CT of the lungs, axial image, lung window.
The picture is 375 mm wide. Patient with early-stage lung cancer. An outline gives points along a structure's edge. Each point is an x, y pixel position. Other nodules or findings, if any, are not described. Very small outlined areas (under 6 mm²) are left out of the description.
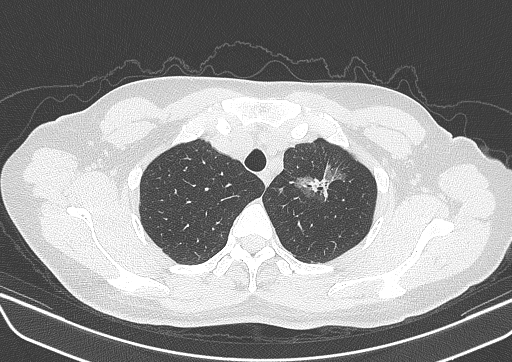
FINDINGS: This slice shows a mass in the upper left lung, about 38 by 26 mm. Its edge follows 333,164 343,171 346,176 345,179 338,182 332,181 327,189 329,192 327,197 323,195 315,201 310,198 307,199 297,187 296,180 305,176 310,179 316,176 321,177 325,172 323,169 327,165 330,167.
Summary: In keeping with the known early-stage lung cancer.